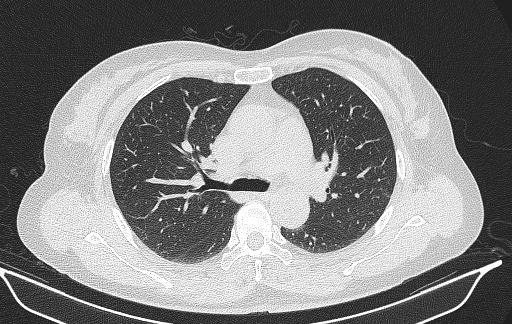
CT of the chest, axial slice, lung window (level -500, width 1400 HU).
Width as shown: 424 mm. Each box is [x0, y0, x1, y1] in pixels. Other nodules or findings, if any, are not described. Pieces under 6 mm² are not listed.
On this image: There is a nodule within the left lung, measuring about 4 x 4 mm on this slice. The tumor is larger on the slices below. Location on the image: [384, 192, 388, 195].